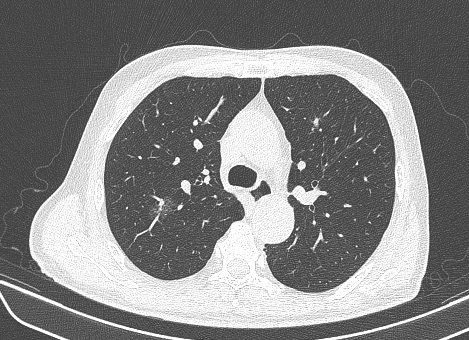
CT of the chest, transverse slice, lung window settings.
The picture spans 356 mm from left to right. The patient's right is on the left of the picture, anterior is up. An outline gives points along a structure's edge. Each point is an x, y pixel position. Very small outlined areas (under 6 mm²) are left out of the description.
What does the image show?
This slice shows a nodule in the right lung, surrounded by aerated lung, about 20 by 15 mm. Concerning for primary lung cancer.
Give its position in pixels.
Outline: (165, 195) (168, 196) (174, 204) (171, 209) (171, 212) (166, 217) (155, 218) (151, 215) (151, 209).